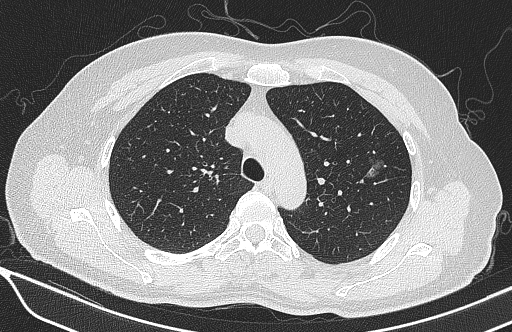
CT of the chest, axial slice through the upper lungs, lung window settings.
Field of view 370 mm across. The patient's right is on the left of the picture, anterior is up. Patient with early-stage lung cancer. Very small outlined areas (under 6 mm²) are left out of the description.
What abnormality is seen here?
There is a nodule within the upper left lung, with aerated lung around it, measuring about 1.8 x 1.0 cm on this slice. In keeping with the known early-stage lung cancer.